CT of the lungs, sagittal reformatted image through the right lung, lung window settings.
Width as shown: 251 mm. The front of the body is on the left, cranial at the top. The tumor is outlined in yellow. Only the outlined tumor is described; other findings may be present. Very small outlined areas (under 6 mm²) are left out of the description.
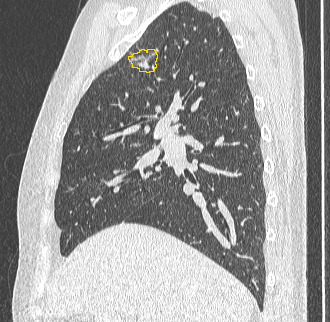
FINDINGS: There is a nodule within the upper right lung, with aerated lung around it, anteriorly, measuring about 22 by 18 mm on this plane.
Summary: Concerning for primary lung cancer.